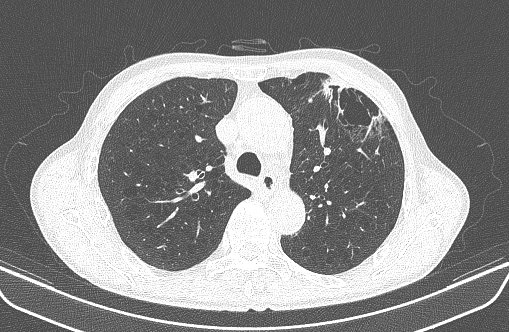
Thoracic CT, axial image, lung window (level -700, width 1500 HU).
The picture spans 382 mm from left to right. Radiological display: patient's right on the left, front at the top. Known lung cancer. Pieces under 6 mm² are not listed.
This slice shows a mass within the left lung, anteriorly, about 69 by 32 mm. This is the known lung cancer.